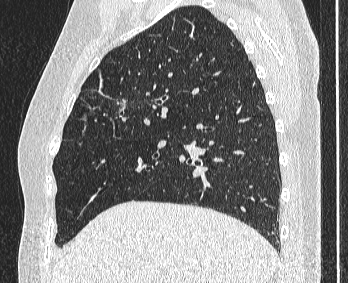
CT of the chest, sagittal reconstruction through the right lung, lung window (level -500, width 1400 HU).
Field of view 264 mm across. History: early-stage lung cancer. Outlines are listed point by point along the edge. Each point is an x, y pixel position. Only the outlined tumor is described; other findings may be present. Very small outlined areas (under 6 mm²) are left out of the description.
A nodule is seen within the mid right lung, with aerated lung around it, toward the front; it measures about 11 x 7 mm here. Only the margin of the tumor lies in this plane. Its outline runs through 126,100 125,106 124,104 122,105 123,111 121,112 120,111 121,105 117,103 121,103 122,101 124,103.